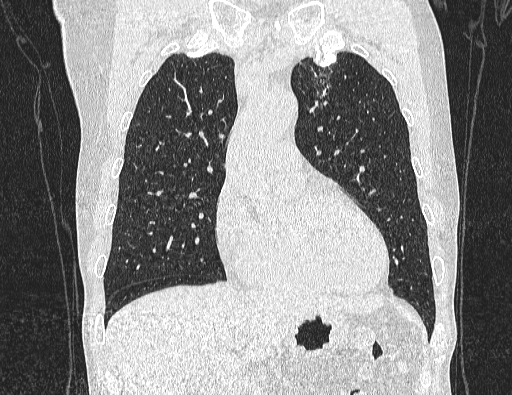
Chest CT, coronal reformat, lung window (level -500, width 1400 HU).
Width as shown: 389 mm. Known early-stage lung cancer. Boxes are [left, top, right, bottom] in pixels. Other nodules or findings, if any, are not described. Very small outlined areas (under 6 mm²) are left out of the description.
FINDINGS: Nodule in the upper left lung, surrounded by aerated lung, about 37 x 19 mm in this plane. Location on the image: [311, 67, 333, 114].
IMPRESSION: In keeping with the known early-stage lung cancer.